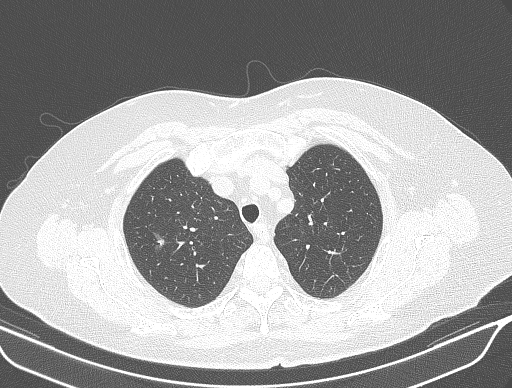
Thoracic CT, axial image, lung window settings.
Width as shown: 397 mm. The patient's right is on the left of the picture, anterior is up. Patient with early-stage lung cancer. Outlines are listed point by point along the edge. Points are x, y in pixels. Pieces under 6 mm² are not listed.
Pure ground-glass nodule in the upper right lung, surrounded by aerated lung, about 15 x 8 mm in this plane. Outline: 154,232 161,235 164,241 162,244 163,246 160,249 157,248 156,239 152,235. This is the known early-stage lung cancer.